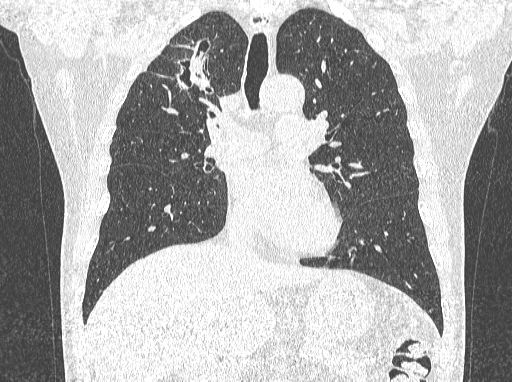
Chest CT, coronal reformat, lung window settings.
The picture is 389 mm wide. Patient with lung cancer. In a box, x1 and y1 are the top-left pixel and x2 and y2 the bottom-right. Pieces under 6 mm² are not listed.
FINDINGS: There is a mass within the upper right lung, with aerated lung around it, measuring about 49 x 35 mm on this plane. Its bounding box is x1=173 y1=29 x2=211 y2=92.
IMPRESSION: This is the known lung cancer.